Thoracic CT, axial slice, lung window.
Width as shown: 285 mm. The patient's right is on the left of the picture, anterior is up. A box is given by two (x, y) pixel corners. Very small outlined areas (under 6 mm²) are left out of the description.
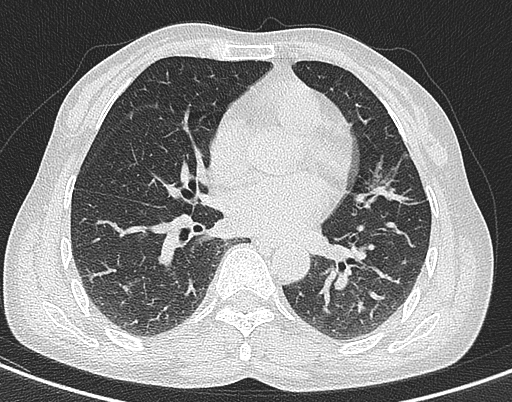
There is a nodule within the lower left lung, with aerated lung around it, measuring about 16 x 9 mm on this slice. Its bounding box is (382, 192)-(409, 207). Suspicious for primary lung cancer.